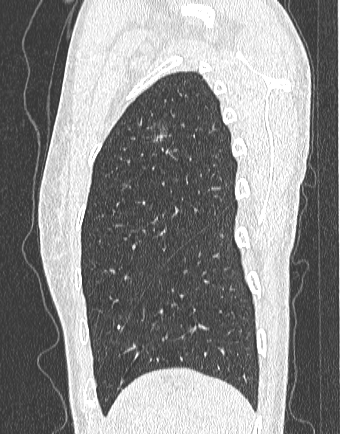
Chest CT, sagittal reformat through the left lung, lung window.
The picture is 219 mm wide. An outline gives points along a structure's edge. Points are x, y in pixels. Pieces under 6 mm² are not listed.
{"findings": "This plane shows a nodule in the left lung, surrounded by aerated lung, about 15 by 12 mm.", "position": "Its outline runs through 159,123 163,123 166,129 167,135 165,142 156,142 152,135 153,130 150,129 150,126 154,127.", "impression": "Suspicious for primary lung cancer."}